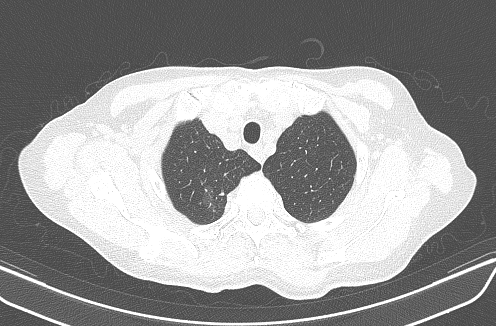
Chest CT, series of 5 axial images, cranial to caudal, lung window.
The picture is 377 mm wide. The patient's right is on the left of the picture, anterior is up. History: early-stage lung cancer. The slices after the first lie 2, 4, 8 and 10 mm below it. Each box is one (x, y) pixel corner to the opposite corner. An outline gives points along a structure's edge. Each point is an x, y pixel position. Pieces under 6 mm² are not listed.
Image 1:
Two separate areas of tumor are outlined on this slice. The tumor lies within the upper right lung, posteriorly. Part 1 measures about 13 by 7 mm. Part 2 measures about 5 by 5 mm. The tumor is larger on the slices below. Part 1. Outline: 212,188 215,188 219,193 221,192 223,195 221,197 217,193 209,195 208,191. Part 2. Position: (212, 197) to (217, 202).
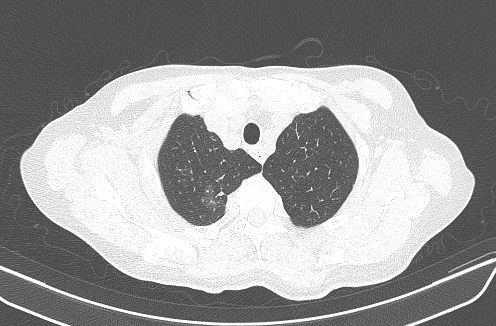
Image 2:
There is a nodule within the upper right lung, toward the back, measuring about 1.8 x 1.7 cm on this slice.
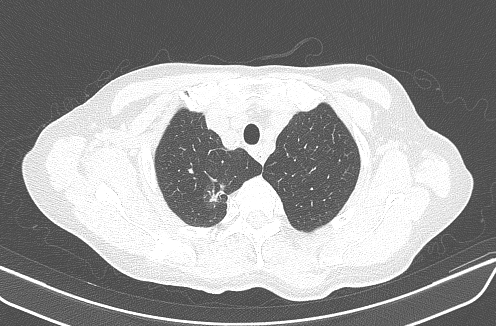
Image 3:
It measures about 2.2 x 1.7 cm on this slice.
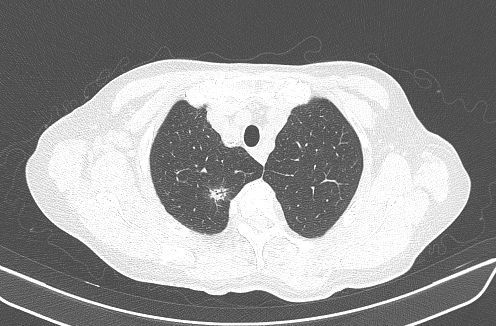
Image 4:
There is a nodule within the upper right lung, measuring about 20 by 16 mm on this slice.
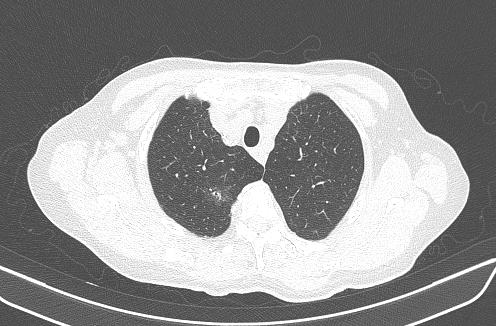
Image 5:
It measures about 17 x 17 mm on this slice.
Impression: The nodule measures 2.2 x 1.7 cm at its widest and spans 16 mm craniocaudally. This is the known early-stage lung cancer.